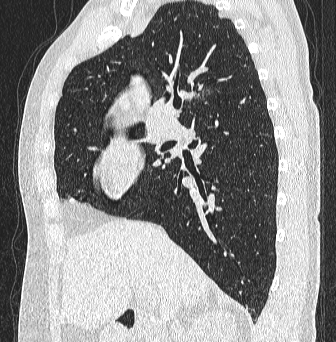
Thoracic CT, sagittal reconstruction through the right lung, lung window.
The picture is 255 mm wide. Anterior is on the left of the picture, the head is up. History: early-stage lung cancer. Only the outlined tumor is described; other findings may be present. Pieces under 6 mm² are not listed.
There is a nodule within the right lung, measuring about 18 x 16 mm on this plane. This is the known early-stage lung cancer.